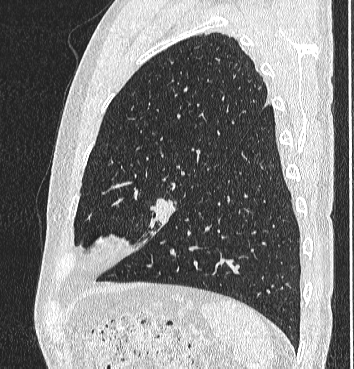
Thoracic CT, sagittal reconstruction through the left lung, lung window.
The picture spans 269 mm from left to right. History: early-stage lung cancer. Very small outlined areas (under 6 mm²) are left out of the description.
Solid nodule in the left lung, surrounded by aerated lung, about 2.8 x 2.1 cm in this plane. This is the known early-stage lung cancer.